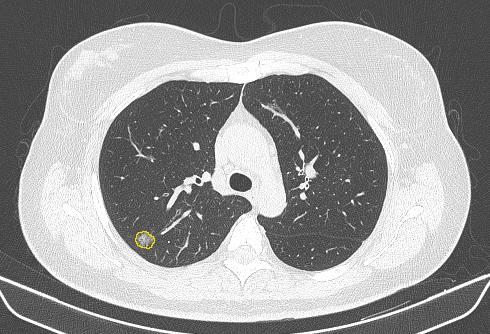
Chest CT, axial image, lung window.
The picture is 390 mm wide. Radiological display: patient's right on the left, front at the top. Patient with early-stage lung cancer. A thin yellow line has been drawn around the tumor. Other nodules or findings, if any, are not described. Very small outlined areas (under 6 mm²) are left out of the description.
Findings: This slice shows a nodule in the right lung, surrounded by aerated lung, toward the back, about 14 x 12 mm.
Impression: In keeping with the known early-stage lung cancer.